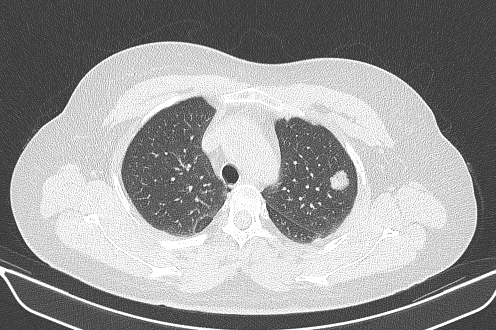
CT of the chest, axial image through the upper lungs, lung window settings.
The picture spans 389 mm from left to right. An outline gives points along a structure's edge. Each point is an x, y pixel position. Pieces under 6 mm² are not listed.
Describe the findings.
A solid nodule is seen in the upper left lung, surrounded by aerated lung; it measures about 1.8 x 1.6 cm here. Suspicious for primary lung cancer.
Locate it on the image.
Outline: (340, 170) (344, 171) (349, 176) (348, 185) (344, 189) (334, 190) (331, 187) (329, 180) (335, 173).